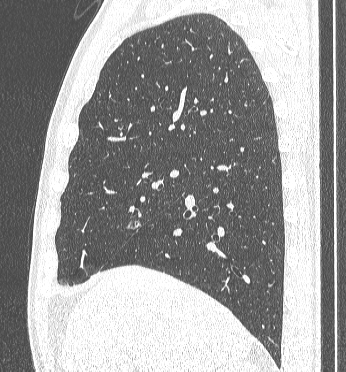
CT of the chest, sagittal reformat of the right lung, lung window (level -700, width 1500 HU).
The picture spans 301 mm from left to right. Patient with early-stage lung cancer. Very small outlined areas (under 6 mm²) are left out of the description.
Description: Nodule within the right lung, with aerated lung around it, about 22 by 13 mm in this plane.
IMPRESSION: In keeping with the known early-stage lung cancer.